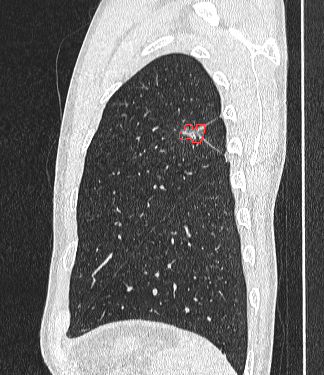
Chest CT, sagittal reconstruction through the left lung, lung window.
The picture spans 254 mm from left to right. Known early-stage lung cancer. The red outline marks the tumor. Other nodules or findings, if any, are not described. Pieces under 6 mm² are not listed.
Nodule within the left lung, with aerated lung around it, about 2.1 x 1.7 cm in this plane. In keeping with the known early-stage lung cancer.